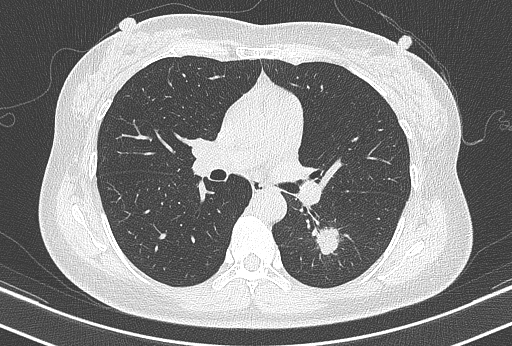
CT of the chest, axial slice, lung window settings.
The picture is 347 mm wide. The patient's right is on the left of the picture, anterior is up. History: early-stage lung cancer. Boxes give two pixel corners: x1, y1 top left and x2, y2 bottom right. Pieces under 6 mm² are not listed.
FINDINGS: Solid nodule in the mid left lung, surrounded by aerated lung, posteriorly, about 22 by 18 mm in this plane. Position: x1=313 y1=229 x2=340 y2=254.
IMPRESSION: This is the known early-stage lung cancer.